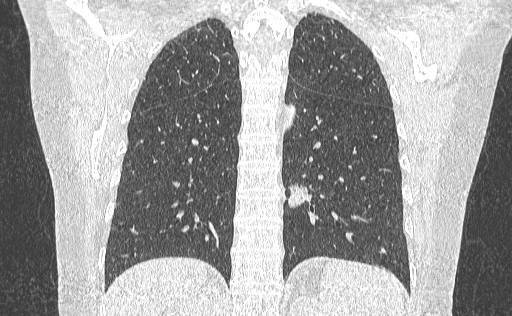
CT of the chest, coronal reformatted image, lung window.
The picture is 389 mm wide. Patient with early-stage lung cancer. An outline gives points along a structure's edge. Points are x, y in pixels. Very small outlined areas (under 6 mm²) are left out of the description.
A nodule is seen within the lower left lung; it measures about 23 x 20 mm here. Outline: (297, 183) (305, 184) (307, 189) (310, 191) (311, 198) (309, 202) (306, 202) (304, 200) (301, 206) (298, 208) (294, 207) (288, 208) (287, 207) (288, 203) (287, 193) (289, 190) (289, 186) (290, 184). In keeping with the known early-stage lung cancer.